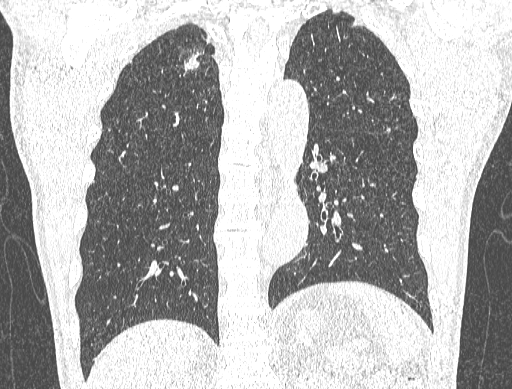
Chest CT, coronal reconstruction, lung window.
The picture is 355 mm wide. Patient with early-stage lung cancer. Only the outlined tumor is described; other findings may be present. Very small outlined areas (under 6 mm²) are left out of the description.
Lesion within the upper right lung, with aerated lung around it, about 2.7 x 1.4 cm in this plane. This is the known early-stage lung cancer.